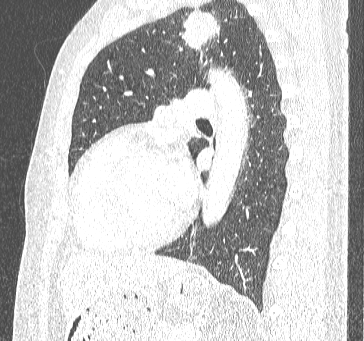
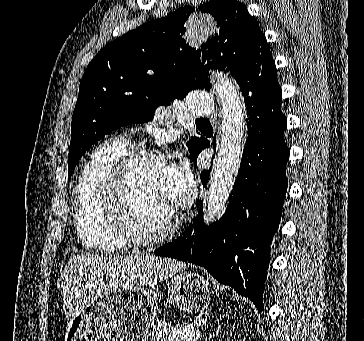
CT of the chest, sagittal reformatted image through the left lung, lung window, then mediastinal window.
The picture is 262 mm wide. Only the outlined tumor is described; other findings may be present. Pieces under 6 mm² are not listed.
FINDINGS: A solid mass is seen within the upper left lung, with aerated lung around it; it measures about 33 by 25 mm here. It has a median attenuation of about 55 HU.
Summary: Suspicious for primary lung cancer.